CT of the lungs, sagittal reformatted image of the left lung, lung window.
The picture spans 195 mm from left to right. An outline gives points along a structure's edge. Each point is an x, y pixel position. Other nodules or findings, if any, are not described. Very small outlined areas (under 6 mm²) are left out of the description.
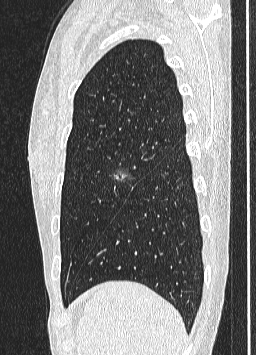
- Findings: A nodule is seen in the mid left lung, surrounded by aerated lung; it measures about 18 x 13 mm here.
- Position: Its outline runs through 119,167 129,168 132,174 131,177 127,179 126,182 112,181 110,179 110,175 112,174 112,171 115,168 116,170.
- Impression: Primary lung cancer should be considered.